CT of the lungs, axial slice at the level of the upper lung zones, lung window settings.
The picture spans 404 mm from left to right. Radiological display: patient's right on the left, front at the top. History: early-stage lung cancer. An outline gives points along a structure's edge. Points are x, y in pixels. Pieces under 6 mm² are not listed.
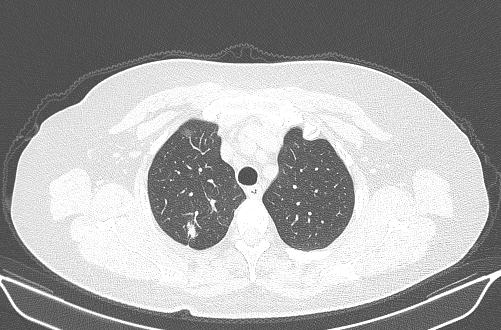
On this image: A lesion is seen within the upper right lung, with aerated lung around it, toward the back; it measures about 14 x 10 mm here. The tumor is larger on the slices below. Outline: 192,220 196,220 199,225 198,227 195,228 196,229 195,235 188,234 188,225.